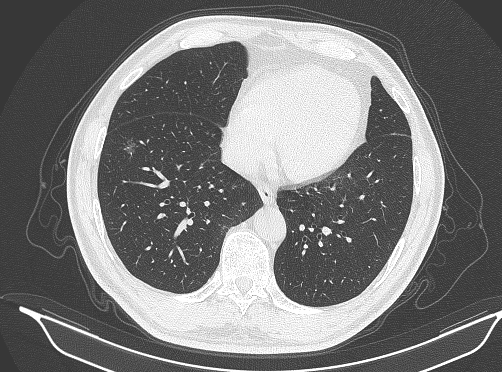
Chest CT, axial image at the level of the lower lung zones, lung window (level -600, width 1500 HU).
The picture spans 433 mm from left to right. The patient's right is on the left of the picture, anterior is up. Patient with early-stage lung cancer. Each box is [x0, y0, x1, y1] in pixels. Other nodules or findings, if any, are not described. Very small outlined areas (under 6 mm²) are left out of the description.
Pure ground-glass nodule within the lower right lung, with aerated lung around it, about 15 by 12 mm in this plane. Its bounding box is [124, 139, 137, 155]. This is the known early-stage lung cancer.